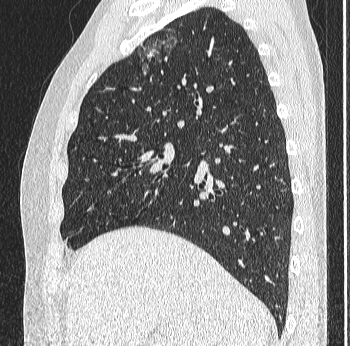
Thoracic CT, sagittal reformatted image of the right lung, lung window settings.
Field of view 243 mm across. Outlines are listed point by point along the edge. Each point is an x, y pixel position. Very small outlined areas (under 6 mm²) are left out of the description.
{"findings": "Nodule within the upper right lung, with aerated lung around it, anteriorly, about 3.4 x 1.9 cm in this plane.", "position": "Its edge follows 173,36 176,36 177,41 172,54 166,55 162,62 159,62 158,57 154,60 152,58 150,61 143,60 144,67 147,66 147,71 144,71 140,67 140,46 144,48 147,40 161,40 163,42 171,40.", "impression": "Suspicious for primary lung cancer."}